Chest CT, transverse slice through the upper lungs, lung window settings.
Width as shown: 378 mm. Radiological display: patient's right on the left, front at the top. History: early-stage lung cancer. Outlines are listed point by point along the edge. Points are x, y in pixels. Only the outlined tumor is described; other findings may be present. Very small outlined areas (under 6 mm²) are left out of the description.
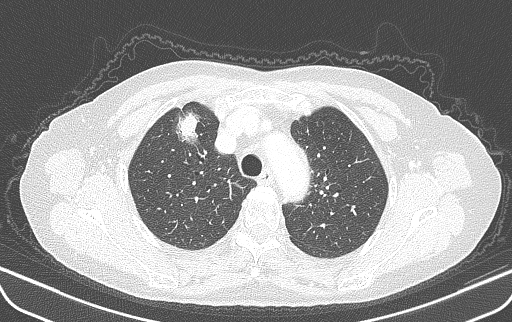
- Findings: Lesion in the upper right lung, surrounded by aerated lung, anteriorly, about 22 by 21 mm in this plane.
- Position: Its edge follows (188, 112) (195, 113) (202, 121) (196, 127) (197, 129) (196, 132) (199, 136) (192, 140) (190, 139) (188, 140) (180, 136) (178, 132) (178, 122) (176, 120) (178, 117) (181, 118).
- Impression: In keeping with the known early-stage lung cancer.